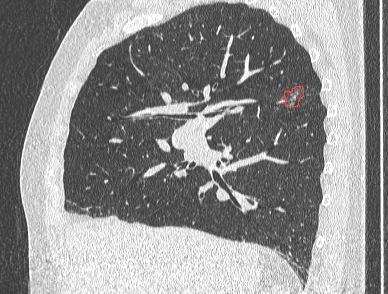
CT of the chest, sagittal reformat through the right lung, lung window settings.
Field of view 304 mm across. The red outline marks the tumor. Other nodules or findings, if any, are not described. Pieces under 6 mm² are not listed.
There is a nodule within the mid right lung, with aerated lung around it, toward the back, measuring about 19 x 14 mm on this plane. Primary lung cancer should be considered.